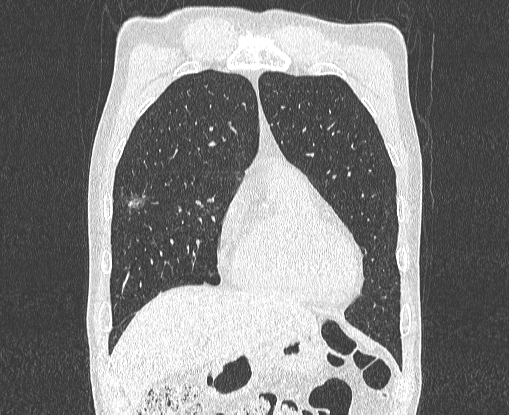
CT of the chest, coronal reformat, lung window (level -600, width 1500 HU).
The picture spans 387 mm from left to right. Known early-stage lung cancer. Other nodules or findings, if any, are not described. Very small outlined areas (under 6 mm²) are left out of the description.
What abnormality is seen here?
This plane shows a nodule in the mid right lung, surrounded by aerated lung, about 2.1 x 1.7 cm. This is the known early-stage lung cancer.